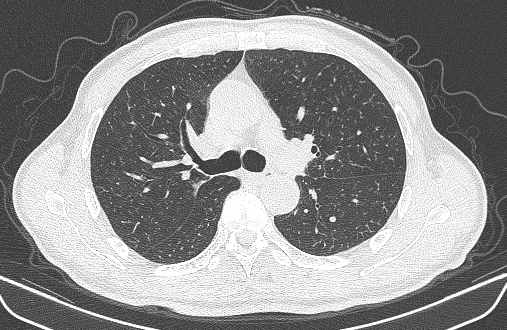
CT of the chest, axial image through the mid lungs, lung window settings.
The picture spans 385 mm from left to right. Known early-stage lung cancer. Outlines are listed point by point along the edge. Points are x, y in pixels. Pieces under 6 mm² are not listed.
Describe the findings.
A nodule is seen in the mid right lung; it measures about 22 by 11 mm here. In keeping with the known early-stage lung cancer.
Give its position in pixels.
Its outline runs through (210, 175) (213, 178) (211, 180) (209, 179) (206, 182) (204, 181) (203, 182) (203, 187) (201, 187) (197, 191) (196, 193) (197, 196) (194, 198) (191, 194) (192, 189) (191, 187) (193, 183) (196, 180) (200, 179) (202, 180) (205, 177) (207, 178).